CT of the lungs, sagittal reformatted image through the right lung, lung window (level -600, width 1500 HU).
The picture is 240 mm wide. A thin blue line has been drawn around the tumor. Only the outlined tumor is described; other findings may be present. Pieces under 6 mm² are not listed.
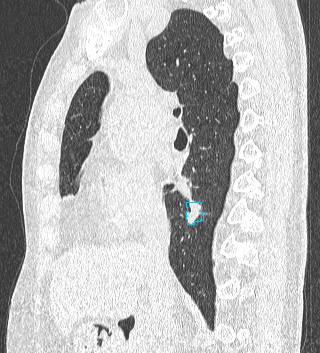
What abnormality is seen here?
This plane shows a solid nodule in the lower right lung, about 18 by 16 mm. Primary lung cancer should be considered.